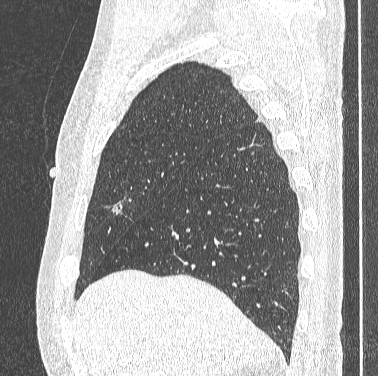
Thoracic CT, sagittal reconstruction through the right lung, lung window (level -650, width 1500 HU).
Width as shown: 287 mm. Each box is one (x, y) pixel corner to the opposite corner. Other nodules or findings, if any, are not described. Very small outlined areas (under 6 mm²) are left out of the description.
Nodule within the right lung, with aerated lung around it, toward the front, about 14 by 11 mm in this plane. Position: (110, 201) to (124, 215). Primary lung cancer should be considered.